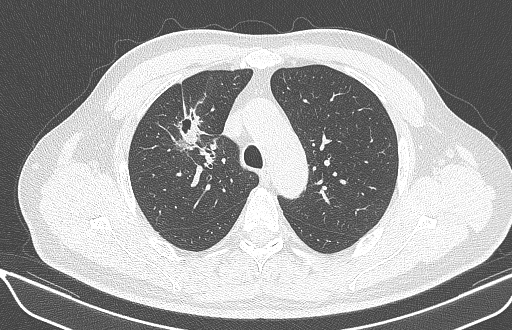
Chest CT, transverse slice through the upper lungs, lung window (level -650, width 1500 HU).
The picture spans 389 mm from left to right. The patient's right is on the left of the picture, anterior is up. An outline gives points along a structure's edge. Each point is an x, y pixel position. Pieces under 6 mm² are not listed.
{"findings": "Mass in the upper right lung, surrounded by aerated lung, about 36 x 30 mm in this plane.", "position": "Its edge follows 191,110 201,119 198,128 208,134 215,142 213,149 209,152 196,153 191,149 190,153 187,153 190,148 179,149 174,144 178,138 178,125.", "impression": "Primary lung cancer should be considered."}